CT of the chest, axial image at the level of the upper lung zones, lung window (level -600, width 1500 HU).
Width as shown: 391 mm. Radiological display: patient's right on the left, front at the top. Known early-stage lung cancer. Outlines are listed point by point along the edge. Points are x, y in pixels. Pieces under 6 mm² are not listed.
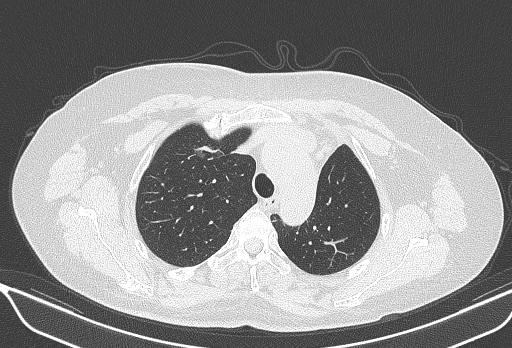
There is a nodule within the upper right lung, with aerated lung around it, toward the front, measuring about 1.3 x 1.1 cm on this slice. The tumor is larger on the slices below. Its outline runs through 202,146 207,147 209,150 208,152 210,156 207,159 202,159 198,157 195,152 197,148.